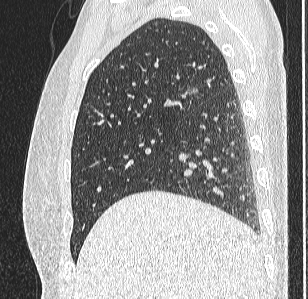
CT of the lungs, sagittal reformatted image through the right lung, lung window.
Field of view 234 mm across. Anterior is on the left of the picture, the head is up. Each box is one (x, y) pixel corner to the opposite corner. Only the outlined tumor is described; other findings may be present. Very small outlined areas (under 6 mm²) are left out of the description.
FINDINGS: There is a nodule within the mid right lung, with aerated lung around it, toward the back, measuring about 9 x 7 mm on this plane. Only the margin of the tumor lies in this plane. Location on the image: (186, 87) to (197, 94).